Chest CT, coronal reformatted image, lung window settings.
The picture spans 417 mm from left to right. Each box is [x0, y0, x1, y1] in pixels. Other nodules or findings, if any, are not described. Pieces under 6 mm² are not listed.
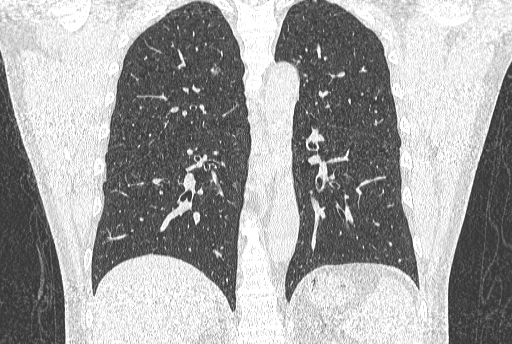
Nodule in the upper right lung, about 10 x 9 mm in this plane. It lies within [211, 63, 220, 74]. Concerning for primary lung cancer.